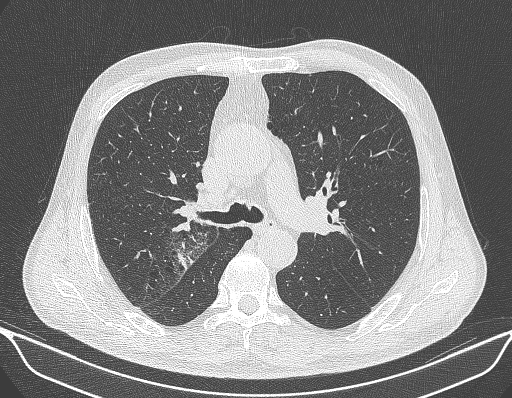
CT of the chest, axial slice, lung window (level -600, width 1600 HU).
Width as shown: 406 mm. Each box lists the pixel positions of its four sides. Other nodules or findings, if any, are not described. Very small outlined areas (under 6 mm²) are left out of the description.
Description: Lesion in the mid right lung, surrounded by aerated lung, posteriorly, about 10 by 6 mm in this plane. This slice lies near the lower end of the tumor. It lies within left=178, top=255, right=189, bottom=261.